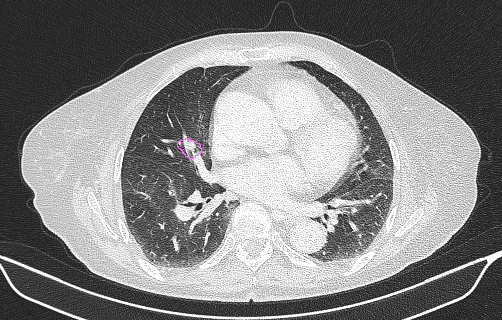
CT of the chest, transverse slice, lung window.
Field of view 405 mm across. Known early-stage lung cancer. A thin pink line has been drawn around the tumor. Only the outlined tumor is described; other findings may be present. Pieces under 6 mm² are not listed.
Findings: Solid nodule in the lower right lung, surrounded by aerated lung, about 19 by 14 mm in this plane.
Impression: This is the known early-stage lung cancer.